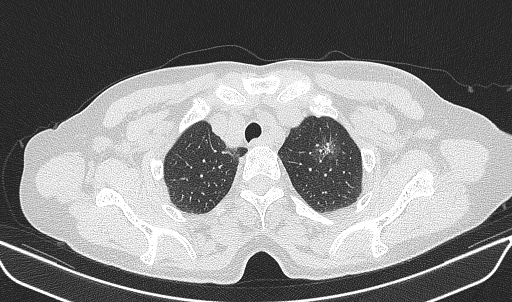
Thoracic CT, axial slice through the upper lungs, lung window (level -500, width 1400 HU).
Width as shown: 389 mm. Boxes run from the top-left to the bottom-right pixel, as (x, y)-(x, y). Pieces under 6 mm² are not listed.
Findings: There is a nodule in the upper left lung, surrounded by aerated lung, measuring about 24 x 18 mm on this slice. Position: (312, 140)-(340, 164).
IMPRESSION: Suspicious for primary lung cancer.